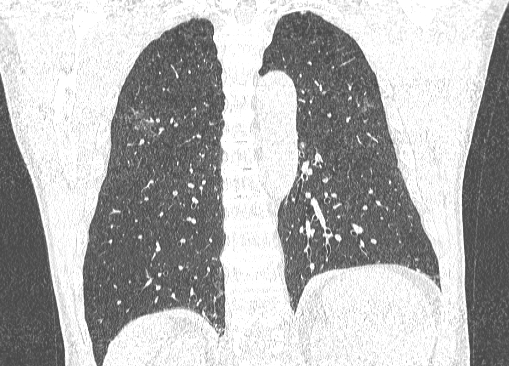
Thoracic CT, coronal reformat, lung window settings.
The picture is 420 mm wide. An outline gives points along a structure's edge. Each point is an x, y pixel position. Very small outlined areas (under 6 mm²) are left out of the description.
Description: Nodule within the right lung, with aerated lung around it, about 27 by 16 mm in this plane. Outline: (132, 106) (135, 106) (137, 109) (143, 109) (143, 112) (140, 114) (141, 118) (145, 116) (148, 121) (152, 121) (150, 131) (147, 134) (141, 131) (140, 126) (139, 128) (136, 128) (136, 121) (135, 120) (133, 122) (131, 120) (131, 118) (133, 117) (131, 109).
Summary: Primary lung cancer should be considered.